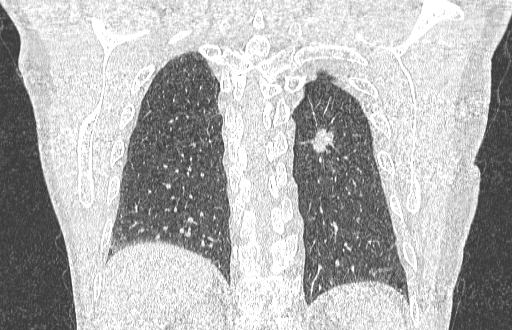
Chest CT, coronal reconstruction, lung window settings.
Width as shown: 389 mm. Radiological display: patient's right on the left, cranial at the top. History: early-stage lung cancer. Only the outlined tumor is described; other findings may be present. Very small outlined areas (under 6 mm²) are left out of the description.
On this image: There is a solid nodule within the mid left lung, with aerated lung around it, measuring about 21 x 17 mm on this plane.
Impression: This is the known early-stage lung cancer.